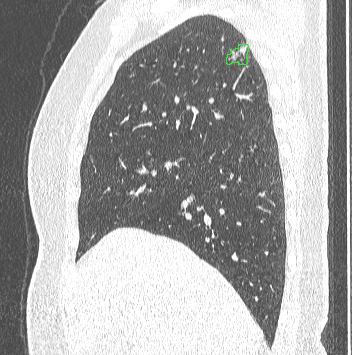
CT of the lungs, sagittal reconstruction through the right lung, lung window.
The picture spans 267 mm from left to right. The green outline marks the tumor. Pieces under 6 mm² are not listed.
On this image: Nodule within the upper right lung, with aerated lung around it, toward the back, about 20 by 14 mm in this plane.
Conclusion: Concerning for primary lung cancer.